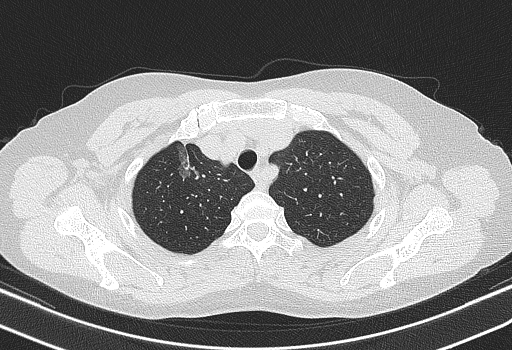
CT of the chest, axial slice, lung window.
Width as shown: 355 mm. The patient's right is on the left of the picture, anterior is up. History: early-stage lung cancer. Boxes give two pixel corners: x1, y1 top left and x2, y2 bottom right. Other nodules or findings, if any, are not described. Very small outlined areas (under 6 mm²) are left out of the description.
There is a nodule in the upper right lung, surrounded by aerated lung, anteriorly, measuring about 24 by 10 mm on this slice. It lies within x1=177 y1=145 x2=191 y2=178. In keeping with the known early-stage lung cancer.